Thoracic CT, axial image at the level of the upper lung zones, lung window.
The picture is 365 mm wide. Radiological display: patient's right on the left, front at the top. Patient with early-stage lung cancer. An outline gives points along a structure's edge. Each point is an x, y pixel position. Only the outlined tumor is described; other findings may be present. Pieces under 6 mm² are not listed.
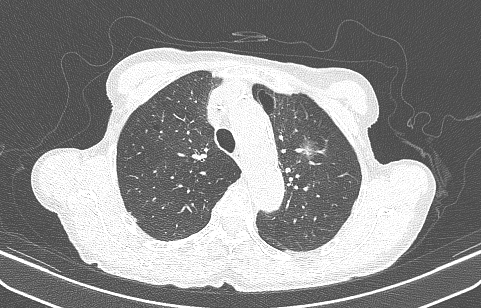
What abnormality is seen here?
Nodule in the upper left lung, surrounded by aerated lung, about 15 x 14 mm in this plane. This is the known early-stage lung cancer.
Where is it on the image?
Its edge follows 310,140 316,145 318,149 318,154 313,158 307,158 303,154 303,151 301,149 305,143.